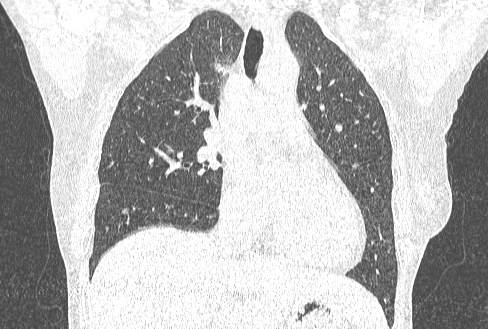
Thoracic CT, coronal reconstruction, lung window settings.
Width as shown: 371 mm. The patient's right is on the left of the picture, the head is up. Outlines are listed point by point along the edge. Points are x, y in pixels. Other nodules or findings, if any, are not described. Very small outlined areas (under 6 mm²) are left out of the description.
{"findings": "Nodule within the upper right lung, about 1.8 x 1.4 cm in this plane.", "position": "Its edge follows 226,55 228,57 230,55 231,57 231,60 230,61 228,60 226,62 227,64 229,64 230,69 227,70 224,75 218,74 218,72 215,70 214,65 215,59 217,58 218,60 222,58 225,63.", "impression": "Concerning for primary lung cancer."}